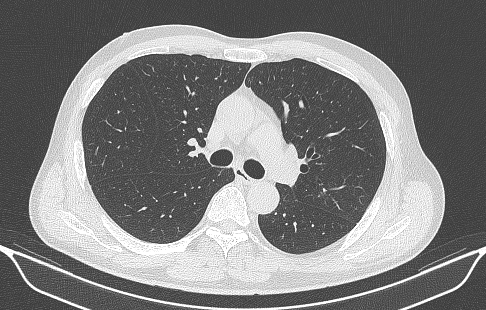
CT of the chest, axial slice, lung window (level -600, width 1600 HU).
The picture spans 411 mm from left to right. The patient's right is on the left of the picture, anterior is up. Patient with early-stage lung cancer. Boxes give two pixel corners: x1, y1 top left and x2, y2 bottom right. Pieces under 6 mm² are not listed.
This slice shows a nodule within the left lung, with aerated lung around it, toward the back, about 13 by 10 mm. Position: x1=317 y1=190 x2=330 y2=202. In keeping with the known early-stage lung cancer.